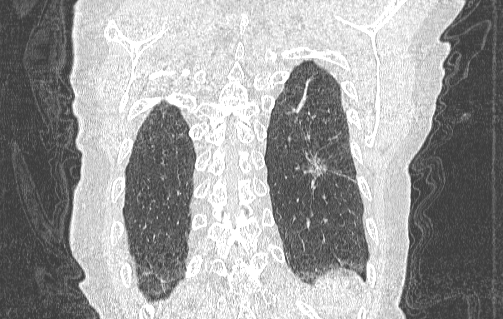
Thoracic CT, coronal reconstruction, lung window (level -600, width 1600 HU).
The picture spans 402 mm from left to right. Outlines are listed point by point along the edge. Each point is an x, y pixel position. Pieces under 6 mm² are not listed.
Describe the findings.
Nodule within the left lung, with aerated lung around it, about 1.8 x 1.5 cm in this plane. Suspicious for primary lung cancer.
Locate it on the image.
Its outline runs through (315, 156) (318, 156) (319, 160) (323, 161) (324, 165) (326, 166) (326, 172) (323, 172) (321, 176) (318, 178) (315, 176) (312, 176) (309, 171) (308, 160) (313, 159).